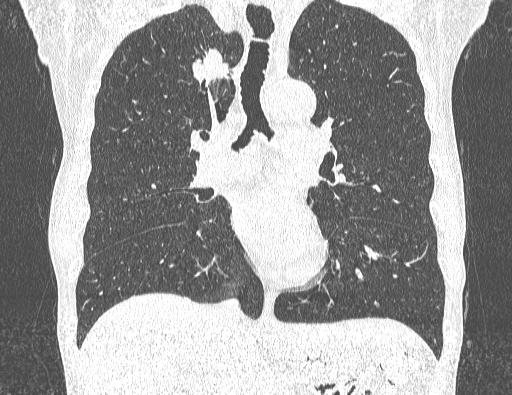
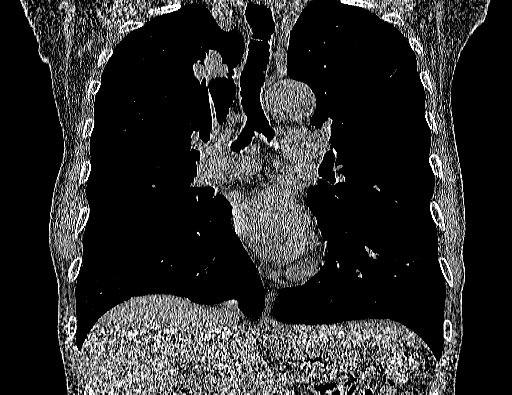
CT of the lungs, coronal reconstruction, lung window, then mediastinal window.
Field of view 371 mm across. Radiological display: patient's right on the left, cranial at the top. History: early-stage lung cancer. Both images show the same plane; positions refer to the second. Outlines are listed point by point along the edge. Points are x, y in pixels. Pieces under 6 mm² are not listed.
- Findings: This plane shows a solid nodule within the upper right lung, about 29 by 27 mm.
- Appearance: It has a median attenuation of about 25 HU.
- Position: 207,48 216,48 221,55 222,60 228,66 228,71 226,78 223,78 221,76 216,82 213,82 211,80 208,85 205,85 204,83 201,83 199,79 198,80 194,79 193,62 200,57 204,58.
- Impression: In keeping with the known early-stage lung cancer.